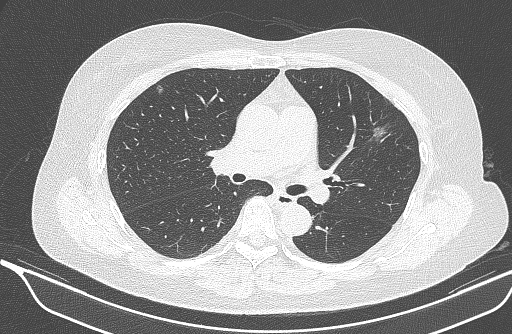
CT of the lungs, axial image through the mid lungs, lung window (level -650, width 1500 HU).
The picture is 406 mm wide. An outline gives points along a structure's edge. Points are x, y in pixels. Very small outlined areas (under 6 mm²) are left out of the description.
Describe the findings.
The outlined tumor is cut in two separate parts on this slice. The tumor lies in the mid left lung, surrounded by aerated lung. Part 1 measures about 15 x 11 mm. Part 2 measures about 4 x 3 mm. This slice lies near the upper end of the tumor.
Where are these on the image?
Part 1. Its outline runs through (377, 127) (382, 129) (383, 127) (386, 127) (386, 131) (384, 133) (385, 136) (383, 138) (380, 136) (377, 139) (377, 141) (375, 141) (375, 139) (372, 137) (372, 135) (374, 129). Part 2. Its outline runs through (370, 140) (372, 140) (372, 143) (370, 143).